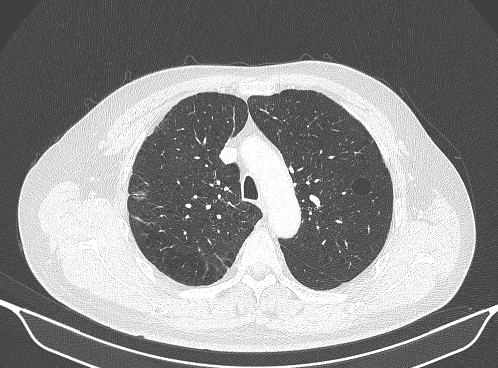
CT of the chest, axial slice through the upper lungs, lung window.
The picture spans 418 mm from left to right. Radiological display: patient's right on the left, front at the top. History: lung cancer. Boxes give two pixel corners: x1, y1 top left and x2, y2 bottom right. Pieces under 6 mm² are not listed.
FINDINGS: There is a lesion in the upper right lung, surrounded by aerated lung, measuring about 12 x 10 mm on this slice. This slice lies near the upper end of the tumor. Position: x1=134 y1=191 x2=147 y2=200.